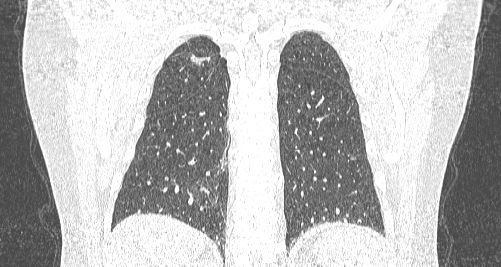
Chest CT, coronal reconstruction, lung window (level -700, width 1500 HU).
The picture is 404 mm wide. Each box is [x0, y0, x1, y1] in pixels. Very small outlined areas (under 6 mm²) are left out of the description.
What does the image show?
This plane shows a lesion within the upper right lung, with aerated lung around it, about 13 x 9 mm. Only the margin of the tumor lies in this plane.
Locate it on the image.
Location on the image: [191, 56, 206, 65].